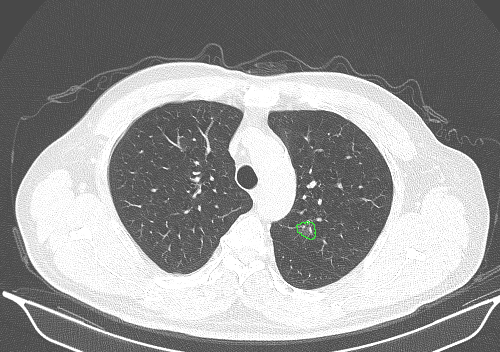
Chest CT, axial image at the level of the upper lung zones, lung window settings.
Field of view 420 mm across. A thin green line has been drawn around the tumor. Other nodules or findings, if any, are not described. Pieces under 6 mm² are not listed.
On this image: This slice shows a nodule in the upper left lung, surrounded by aerated lung, about 1.7 x 1.3 cm.
IMPRESSION: Suspicious for primary lung cancer.